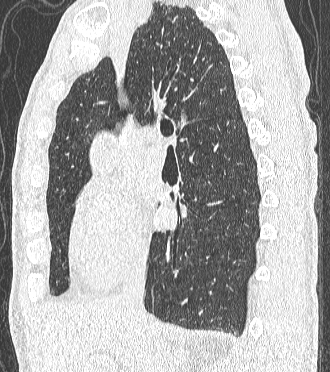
CT of the lungs, sagittal reformatted image through the right lung, lung window settings.
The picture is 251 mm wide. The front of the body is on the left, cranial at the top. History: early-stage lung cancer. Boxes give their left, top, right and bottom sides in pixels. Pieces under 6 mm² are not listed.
FINDINGS: Nodule in the right lung, surrounded by aerated lung, about 15 by 10 mm in this plane. Position: left=177, top=113, right=190, bottom=129.
Conclusion: This is the known early-stage lung cancer.